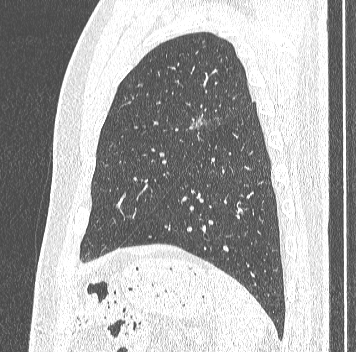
Thoracic CT, sagittal reconstruction of the left lung, lung window.
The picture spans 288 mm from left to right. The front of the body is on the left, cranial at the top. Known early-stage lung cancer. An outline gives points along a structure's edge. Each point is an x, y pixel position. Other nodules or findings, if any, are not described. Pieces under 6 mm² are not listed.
This plane shows a nodule within the mid left lung, with aerated lung around it, about 14 x 13 mm. Its edge follows (196, 115) (201, 115) (202, 118) (206, 120) (207, 125) (206, 126) (198, 126) (197, 129) (195, 129) (195, 127) (192, 123) (192, 120) (195, 118). In keeping with the known early-stage lung cancer.